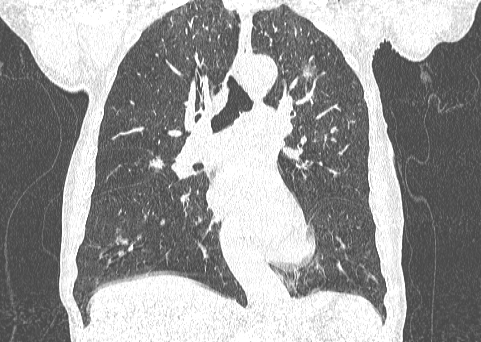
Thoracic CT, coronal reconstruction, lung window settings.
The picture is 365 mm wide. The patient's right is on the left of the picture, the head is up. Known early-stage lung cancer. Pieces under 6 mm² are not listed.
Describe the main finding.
There is a nodule within the upper left lung, with aerated lung around it, measuring about 2.0 x 1.6 cm on this plane. This is the known early-stage lung cancer.